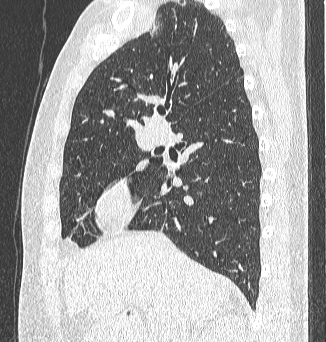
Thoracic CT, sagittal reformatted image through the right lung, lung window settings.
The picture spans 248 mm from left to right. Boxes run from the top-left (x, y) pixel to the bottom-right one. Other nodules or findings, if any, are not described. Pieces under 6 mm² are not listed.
On this image: A nodule is seen in the upper right lung; it measures about 16 by 11 mm here. Position: (150, 18) to (164, 36).
Summary: Primary lung cancer should be considered.